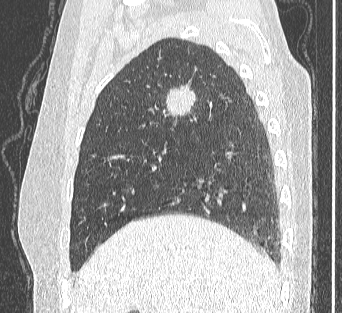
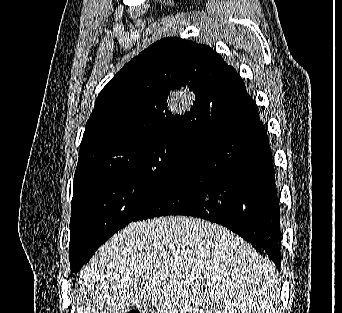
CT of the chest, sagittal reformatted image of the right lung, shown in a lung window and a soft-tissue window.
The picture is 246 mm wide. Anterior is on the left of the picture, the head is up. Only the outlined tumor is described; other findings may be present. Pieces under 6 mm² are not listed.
There is a solid nodule within the right lung, with aerated lung around it, measuring about 2.6 x 2.0 cm on this plane. It has a median attenuation of about 45 HU. Primary lung cancer should be considered.